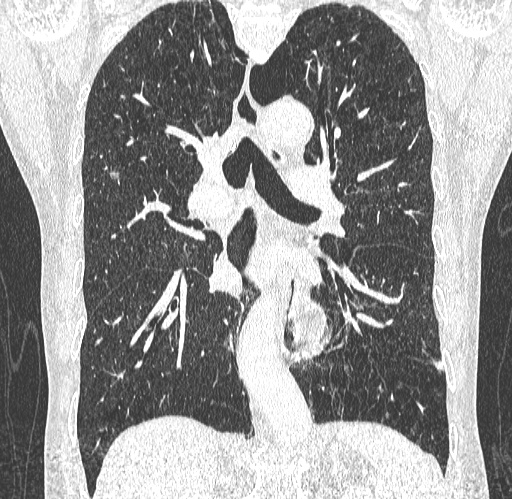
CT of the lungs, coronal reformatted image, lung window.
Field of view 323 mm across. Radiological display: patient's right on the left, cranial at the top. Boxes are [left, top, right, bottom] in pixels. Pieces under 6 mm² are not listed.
FINDINGS: This plane shows a nodule within the lower left lung, about 11 by 8 mm. It lies within [429, 358, 442, 372].
Summary: Concerning for primary lung cancer.